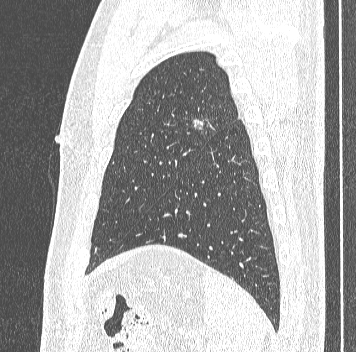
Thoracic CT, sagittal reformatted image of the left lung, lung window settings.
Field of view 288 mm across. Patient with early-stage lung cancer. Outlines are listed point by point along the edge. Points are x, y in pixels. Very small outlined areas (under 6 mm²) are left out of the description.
On this image: This plane shows a nodule in the mid left lung, surrounded by aerated lung, about 15 x 14 mm. Outline: 195,116 207,117 207,125 205,126 205,129 203,130 196,130 195,129 195,127 192,125 192,122 194,120.
Summary: This is the known early-stage lung cancer.